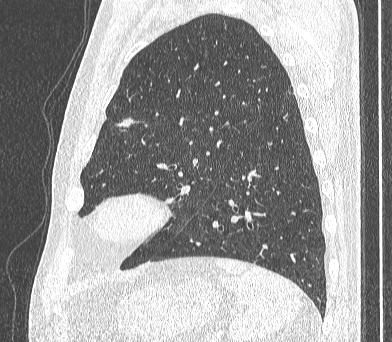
CT of the lungs, sagittal reformat of the left lung, lung window settings.
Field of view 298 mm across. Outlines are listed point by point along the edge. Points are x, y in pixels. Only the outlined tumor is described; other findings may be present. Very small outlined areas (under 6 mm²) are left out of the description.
There is a nodule within the mid left lung, with aerated lung around it, anteriorly, measuring about 16 x 8 mm on this plane. Only the margin of the tumor lies in this plane. Its edge follows 120,120 137,120 138,124 130,125 129,127 122,128 119,127 118,125 118,122.